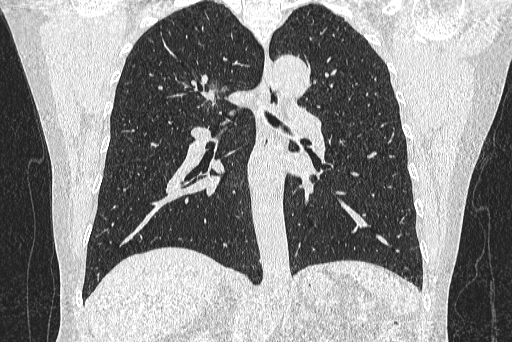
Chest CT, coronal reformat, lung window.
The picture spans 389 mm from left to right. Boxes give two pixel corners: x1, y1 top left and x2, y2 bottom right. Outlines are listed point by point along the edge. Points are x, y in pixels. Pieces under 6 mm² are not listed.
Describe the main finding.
Two separate areas of tumor are outlined on this plane. The tumor lies in the right lung. Part 1 measures about 22 x 13 mm. Part 2 measures about 6 x 5 mm. Concerning for primary lung cancer.
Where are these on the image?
Part 1. Outline: 214,80 216,82 221,82 224,84 225,88 222,95 213,96 211,94 207,95 198,94 199,91 203,91 205,88 208,87 209,82 213,82. Part 2. It lies within x1=213 y1=101 x2=218 y2=107.